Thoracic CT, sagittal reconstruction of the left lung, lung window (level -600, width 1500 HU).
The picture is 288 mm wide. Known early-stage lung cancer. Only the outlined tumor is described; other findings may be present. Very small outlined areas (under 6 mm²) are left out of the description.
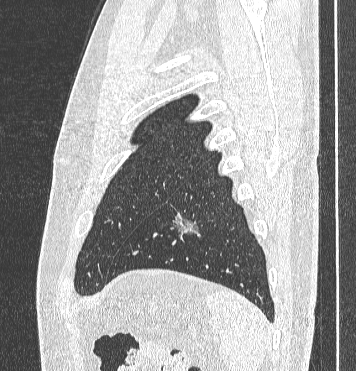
{"findings": "A nodule is seen within the lower left lung, with aerated lung around it; it measures about 24 by 17 mm here.", "impression": "In keeping with the known early-stage lung cancer."}